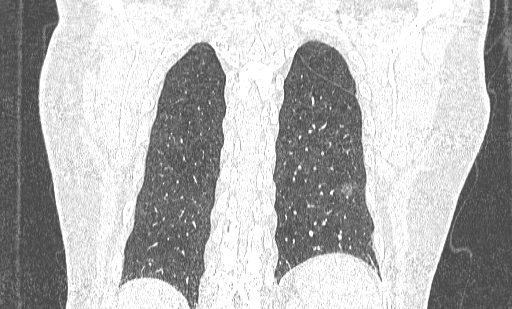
CT of the lungs, coronal reformatted image, lung window settings.
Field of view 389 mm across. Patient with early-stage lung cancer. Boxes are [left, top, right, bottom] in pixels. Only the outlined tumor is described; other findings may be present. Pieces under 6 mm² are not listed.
- Findings: There is a nodule in the lower left lung, surrounded by aerated lung, measuring about 12 by 9 mm on this plane.
- Position: Its bounding box is [343, 183, 354, 196].
- Impression: In keeping with the known early-stage lung cancer.